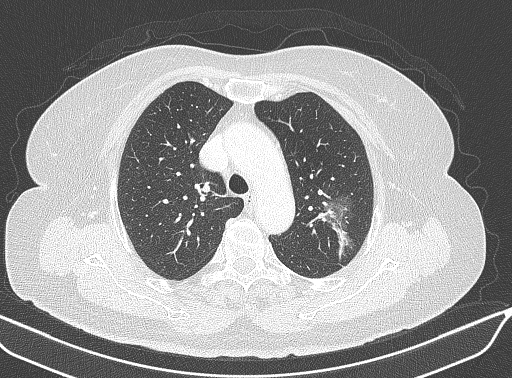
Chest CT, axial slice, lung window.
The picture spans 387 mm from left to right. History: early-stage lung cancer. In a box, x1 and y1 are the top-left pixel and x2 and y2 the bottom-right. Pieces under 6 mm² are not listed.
FINDINGS: This slice shows a lesion in the upper left lung, surrounded by aerated lung, about 3.0 x 2.1 cm. It lies within x1=319 y1=195 x2=351 y2=225.
IMPRESSION: In keeping with the known early-stage lung cancer.